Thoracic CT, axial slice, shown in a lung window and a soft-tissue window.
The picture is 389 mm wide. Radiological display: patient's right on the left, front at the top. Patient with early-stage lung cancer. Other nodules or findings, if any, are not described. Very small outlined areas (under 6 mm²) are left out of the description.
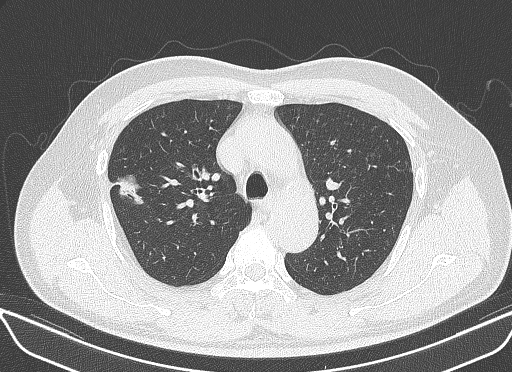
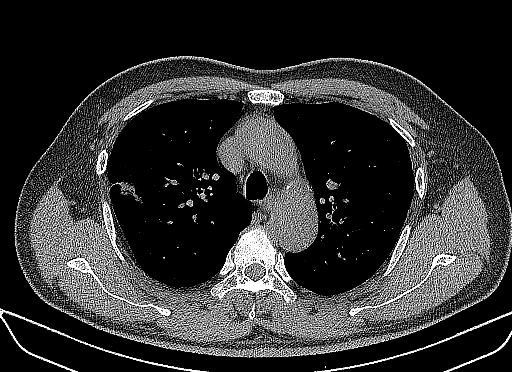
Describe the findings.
Lesion within the upper right lung, with aerated lung around it, about 2.7 x 1.8 cm in this plane. This is the known early-stage lung cancer.